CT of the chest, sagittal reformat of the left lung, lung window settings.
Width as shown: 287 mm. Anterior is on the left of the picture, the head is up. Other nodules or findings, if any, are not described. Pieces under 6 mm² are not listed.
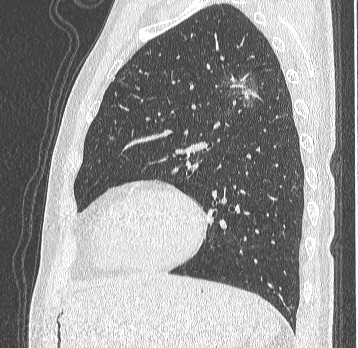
On this image: There is a mass within the upper left lung, with aerated lung around it, posteriorly, measuring about 38 by 30 mm on this plane.
Impression: Concerning for primary lung cancer.